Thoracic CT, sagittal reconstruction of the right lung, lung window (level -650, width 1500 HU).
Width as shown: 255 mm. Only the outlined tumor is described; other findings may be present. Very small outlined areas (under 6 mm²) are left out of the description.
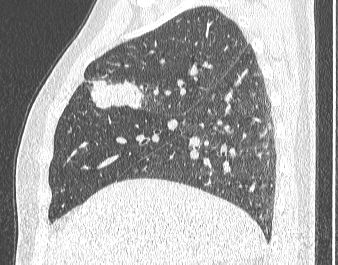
A mass is seen within the mid right lung, with aerated lung around it, anteriorly; it measures about 40 x 25 mm here. Concerning for primary lung cancer.